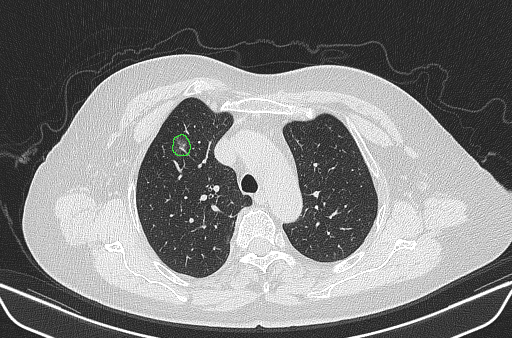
CT of the chest, axial image at the level of the upper lung zones, lung window.
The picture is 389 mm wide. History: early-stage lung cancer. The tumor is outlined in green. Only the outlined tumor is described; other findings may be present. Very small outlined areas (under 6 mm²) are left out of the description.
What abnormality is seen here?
There is a nodule in the upper right lung, surrounded by aerated lung, anteriorly, measuring about 16 by 13 mm on this slice. In keeping with the known early-stage lung cancer.